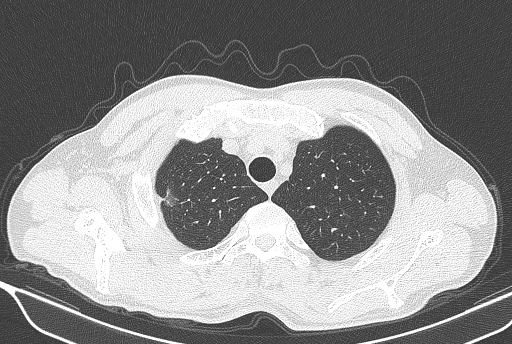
Chest CT, axial slice, lung window settings.
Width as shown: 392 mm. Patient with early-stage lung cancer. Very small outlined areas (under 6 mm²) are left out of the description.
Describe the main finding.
Nodule within the upper right lung, with aerated lung around it, about 19 x 12 mm in this plane. This is the known early-stage lung cancer.